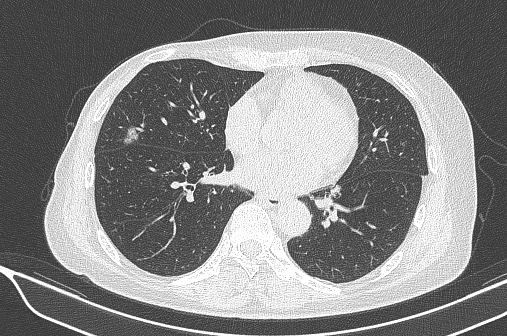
CT of the lungs, axial slice, lung window.
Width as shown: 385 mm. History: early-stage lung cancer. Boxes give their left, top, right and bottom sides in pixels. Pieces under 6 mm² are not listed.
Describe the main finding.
This slice shows a nodule within the right lung, with aerated lung around it, about 1.4 x 1.2 cm. In keeping with the known early-stage lung cancer.
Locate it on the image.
Location on the image: left=124, top=126, right=139, bottom=143.